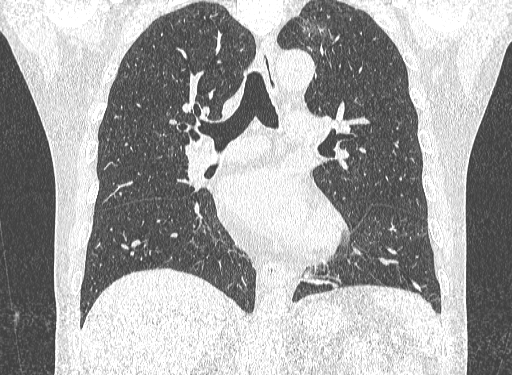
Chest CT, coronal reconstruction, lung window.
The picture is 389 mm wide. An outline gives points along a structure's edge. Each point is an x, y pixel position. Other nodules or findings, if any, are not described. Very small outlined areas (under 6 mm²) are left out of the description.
- Findings: This plane shows a nodule within the upper left lung, with aerated lung around it, about 21 by 17 mm.
- Position: Its edge follows (307, 17) (313, 17) (318, 22) (326, 22) (327, 24) (326, 33) (323, 37) (319, 35) (316, 37) (313, 36) (308, 37) (306, 35) (302, 28) (302, 22).
- Impression: Suspicious for primary lung cancer.